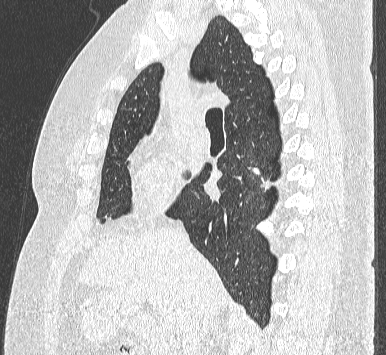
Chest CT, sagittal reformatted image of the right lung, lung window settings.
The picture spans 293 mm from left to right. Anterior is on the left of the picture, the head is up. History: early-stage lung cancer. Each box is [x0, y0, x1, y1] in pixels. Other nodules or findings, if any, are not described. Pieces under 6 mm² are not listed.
This plane shows a nodule in the right lung, toward the back, about 9 x 8 mm. This plane passes near the tumor's edge. It lies within [259, 179, 270, 189].